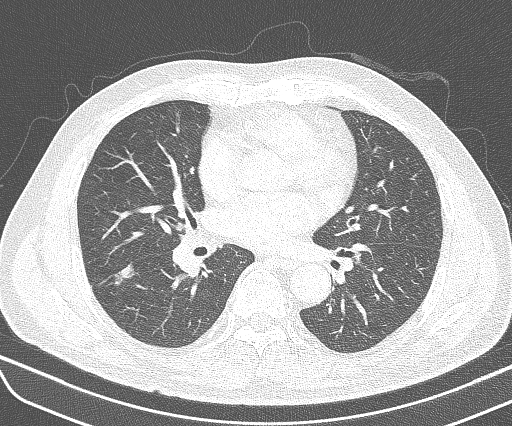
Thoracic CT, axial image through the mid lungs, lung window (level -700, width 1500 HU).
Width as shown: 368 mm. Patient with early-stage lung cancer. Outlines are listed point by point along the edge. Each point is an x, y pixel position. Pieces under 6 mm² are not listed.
- Findings: Solid nodule in the mid right lung, surrounded by aerated lung, about 16 by 12 mm in this plane.
- Position: Its outline runs through (126, 266) (130, 266) (133, 269) (133, 279) (123, 280) (119, 284) (116, 283) (115, 280) (117, 277) (116, 276) (117, 273) (121, 272) (122, 269).
- Impression: In keeping with the known early-stage lung cancer.